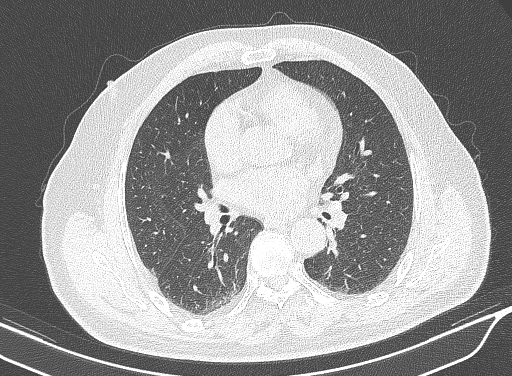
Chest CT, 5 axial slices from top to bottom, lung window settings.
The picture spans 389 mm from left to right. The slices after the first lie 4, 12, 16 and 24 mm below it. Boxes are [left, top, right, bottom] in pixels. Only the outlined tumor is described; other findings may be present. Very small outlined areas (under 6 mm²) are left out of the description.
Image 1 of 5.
There is a nodule within the left lung, toward the back, measuring about 9 by 6 mm on this slice. This slice lies near the upper end of the tumor. Its bounding box is [328, 243, 337, 252].
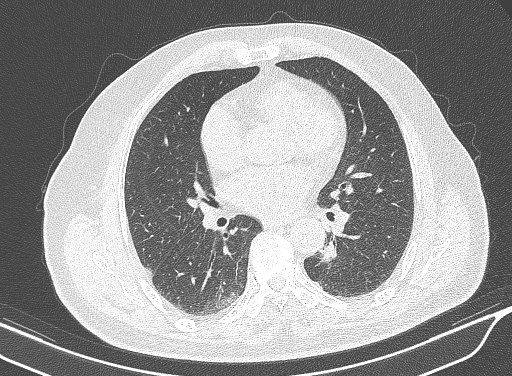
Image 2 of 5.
It measures about 19 x 13 mm on this slice. The tumor is larger on the slices below.
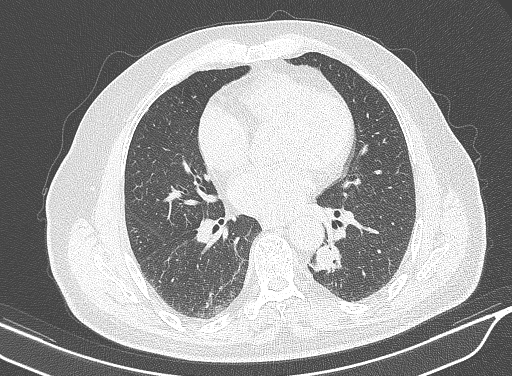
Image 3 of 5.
Solid nodule in the left lung, posteriorly, about 30 by 24 mm in this plane.
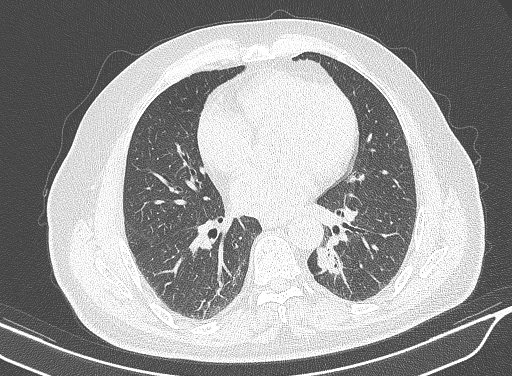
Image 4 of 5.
This slice shows a solid nodule within the lower left lung, posteriorly, about 29 x 21 mm.
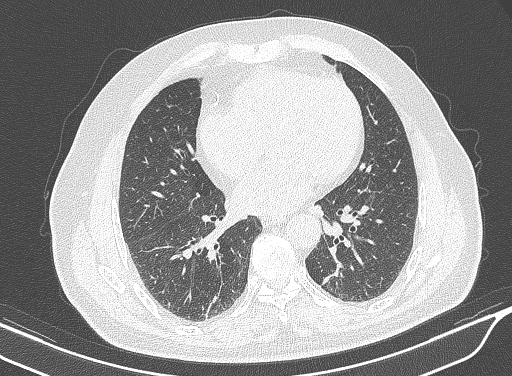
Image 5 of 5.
There is a nodule in the lower left lung, surrounded by aerated lung, posteriorly, measuring about 13 x 8 mm on this slice. This slice lies near the lower end of the tumor. It lies within [333, 260, 341, 275].
Impression: The solid nodule measures 30 by 24 mm at its widest and spans 30 mm craniocaudally. Primary lung cancer should be considered.